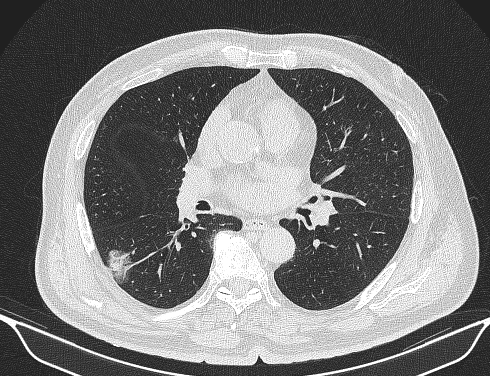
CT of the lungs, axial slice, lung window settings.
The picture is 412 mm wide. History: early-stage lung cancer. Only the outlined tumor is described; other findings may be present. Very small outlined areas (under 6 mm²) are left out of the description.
FINDINGS: This slice shows a mass in the mid right lung, posteriorly, about 31 x 24 mm.
Conclusion: This is the known early-stage lung cancer.